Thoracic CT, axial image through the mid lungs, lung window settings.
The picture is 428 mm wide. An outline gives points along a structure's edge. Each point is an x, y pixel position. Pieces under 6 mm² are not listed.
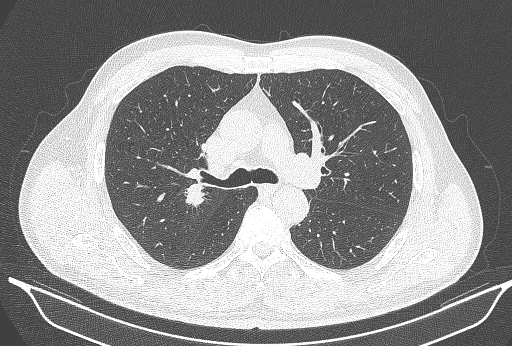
- Findings: There is a solid nodule in the mid right lung, surrounded by aerated lung, measuring about 2.1 x 2.0 cm on this slice.
- Position: Its edge follows 190,184 192,185 198,184 203,186 204,188 203,190 205,194 204,198 200,205 196,207 187,204 184,198 185,189.
- Impression: Concerning for primary lung cancer.